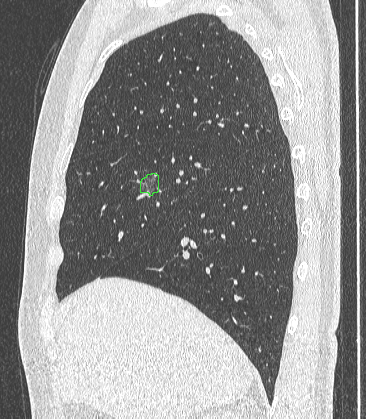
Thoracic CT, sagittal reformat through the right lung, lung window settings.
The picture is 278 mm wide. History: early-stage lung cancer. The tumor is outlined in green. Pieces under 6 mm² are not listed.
There is a pure ground-glass nodule in the mid right lung, surrounded by aerated lung, measuring about 17 by 14 mm on this plane. This is the known early-stage lung cancer.